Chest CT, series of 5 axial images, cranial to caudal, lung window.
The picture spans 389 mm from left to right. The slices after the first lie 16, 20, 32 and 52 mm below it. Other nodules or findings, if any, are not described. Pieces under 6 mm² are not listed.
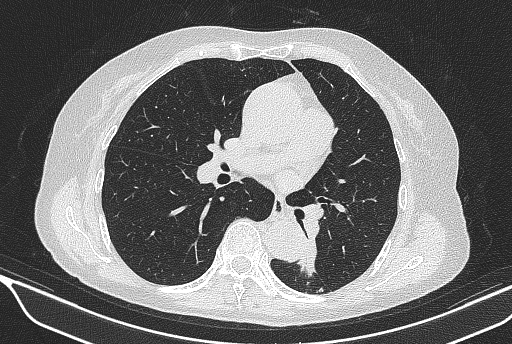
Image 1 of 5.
Mass within the mid left lung, posteriorly, about 47 x 20 mm in this plane.
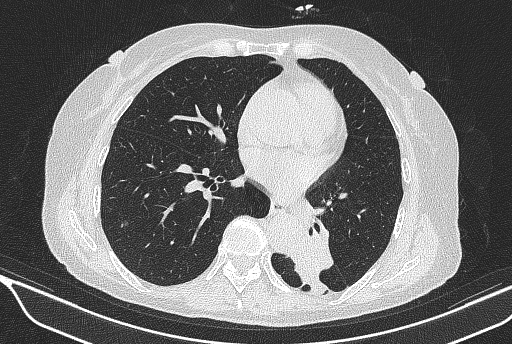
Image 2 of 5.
This slice shows a solid mass in the left lung, toward the back, about 5.1 x 3.2 cm.
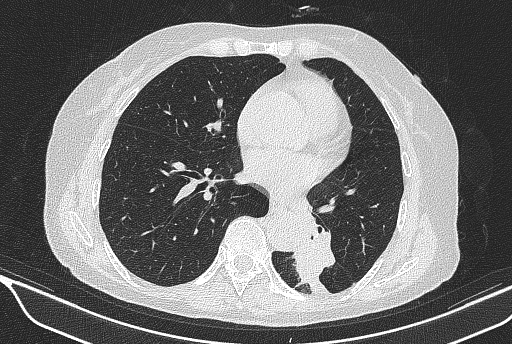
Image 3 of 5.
At this level it is about 57 x 32 mm.
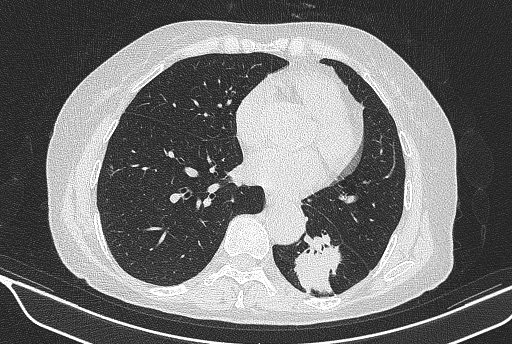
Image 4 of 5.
A solid mass is seen within the lower left lung, posteriorly; it measures about 4.9 x 3.8 cm here.
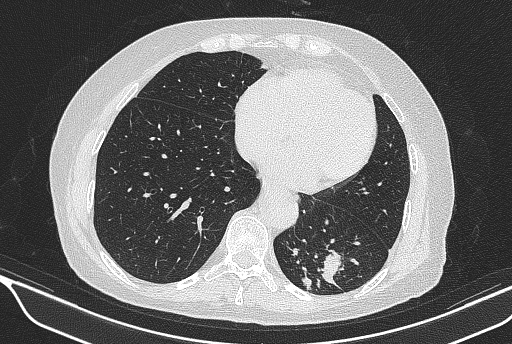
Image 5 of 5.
This slice shows a lesion within the lower left lung, with aerated lung around it, toward the back, about 19 x 13 mm. The tumor is larger on the slices above.
IMPRESSION: Solid mass measuring 57 by 32 mm on its widest slice and 59 mm from top to bottom, volume about 49 mL. Primary lung cancer should be considered.